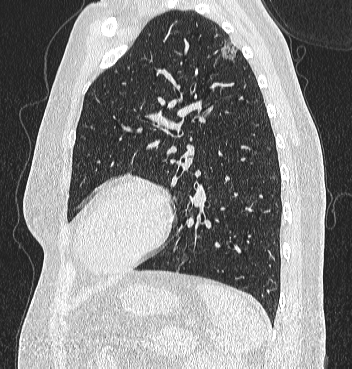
Thoracic CT, sagittal reformatted image through the left lung, lung window settings.
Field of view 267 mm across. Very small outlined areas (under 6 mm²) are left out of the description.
- Findings: Nodule in the upper left lung, toward the back, about 19 by 14 mm in this plane.
- Impression: Concerning for primary lung cancer.